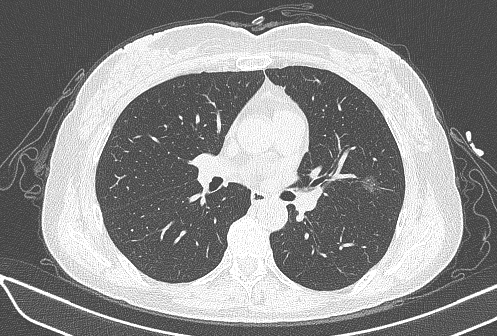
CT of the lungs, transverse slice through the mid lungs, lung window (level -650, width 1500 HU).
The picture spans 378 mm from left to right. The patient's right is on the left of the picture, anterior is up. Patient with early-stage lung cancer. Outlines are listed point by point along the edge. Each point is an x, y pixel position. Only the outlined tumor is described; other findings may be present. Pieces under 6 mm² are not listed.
Findings: A ground-glass nodule is seen within the mid left lung, with aerated lung around it; it measures about 16 by 15 mm here. Its outline runs through 366,175 368,176 373,175 378,179 379,190 377,192 375,191 374,193 371,194 361,187 363,178.
Summary: This is the known early-stage lung cancer.